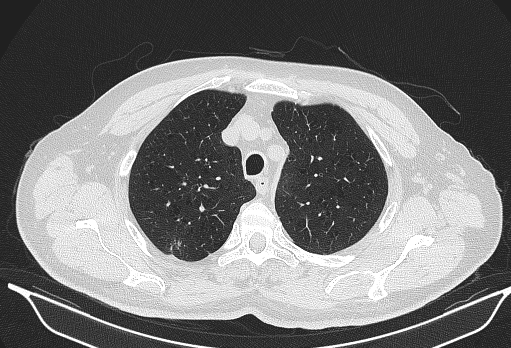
CT of the chest, 4 axial slices from top to bottom, lung window settings.
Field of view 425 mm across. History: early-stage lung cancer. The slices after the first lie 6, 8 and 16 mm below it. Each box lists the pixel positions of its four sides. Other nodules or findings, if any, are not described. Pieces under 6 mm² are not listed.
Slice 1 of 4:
There is a nodule in the upper right lung, surrounded by aerated lung, posteriorly, measuring about 9 by 8 mm on this slice. The tumor is larger on the slices below. It lies within left=173, top=240, right=182, bottom=249.
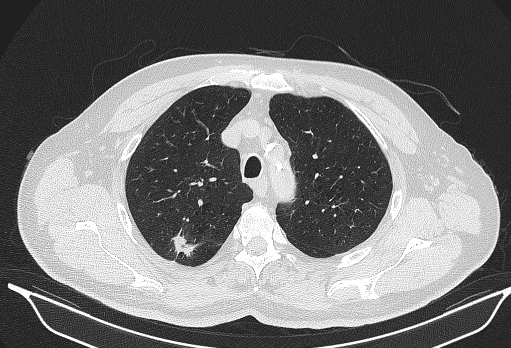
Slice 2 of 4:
At this level it is about 22 x 21 mm.
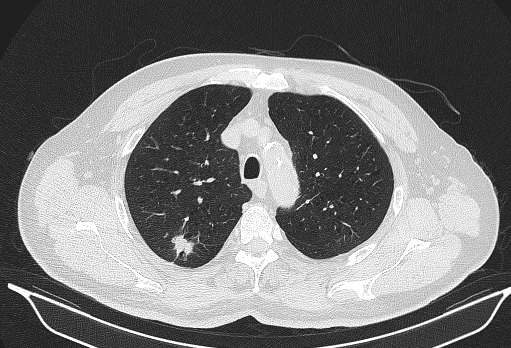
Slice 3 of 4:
The solid nodule measures about 23 x 20 mm here.
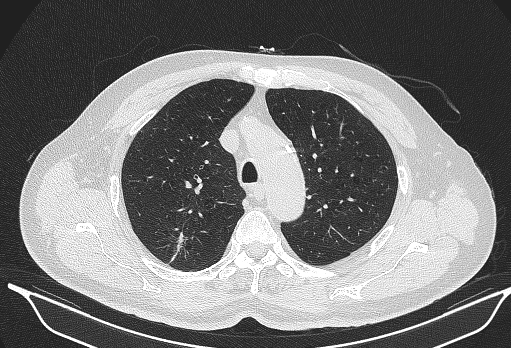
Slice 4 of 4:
It measures about 18 x 10 mm on this slice. This slice lies near the lower end of the tumor.
Conclusion: The solid nodule measures 23 by 20 mm at its widest and spans 20 mm craniocaudally. This is the known early-stage lung cancer.